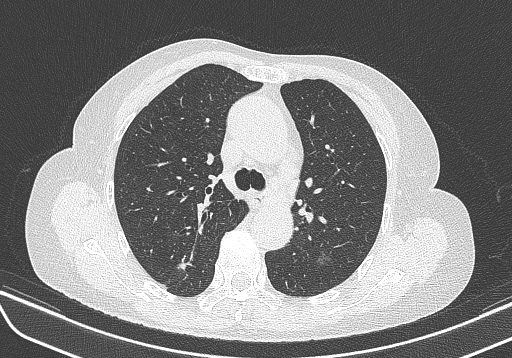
CT of the lungs, transverse slice, lung window.
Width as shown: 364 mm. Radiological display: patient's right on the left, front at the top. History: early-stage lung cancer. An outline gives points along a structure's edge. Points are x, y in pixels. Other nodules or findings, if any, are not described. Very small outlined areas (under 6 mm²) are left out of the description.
FINDINGS: Nodule within the left lung, with aerated lung around it, posteriorly, about 15 by 12 mm in this plane. Outline: 321,248 331,259 331,262 326,267 322,267 315,263 318,258 319,250.
Summary: This is the known early-stage lung cancer.